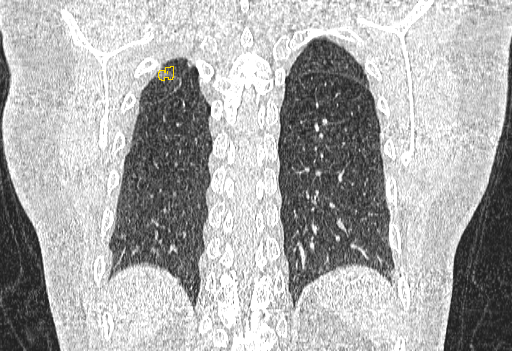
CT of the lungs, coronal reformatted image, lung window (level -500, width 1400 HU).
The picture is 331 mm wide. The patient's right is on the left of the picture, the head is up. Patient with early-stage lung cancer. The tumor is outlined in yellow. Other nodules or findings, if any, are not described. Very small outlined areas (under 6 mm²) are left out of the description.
Description: Nodule within the upper right lung, about 11 by 9 mm in this plane. Only the margin of the tumor lies in this plane.